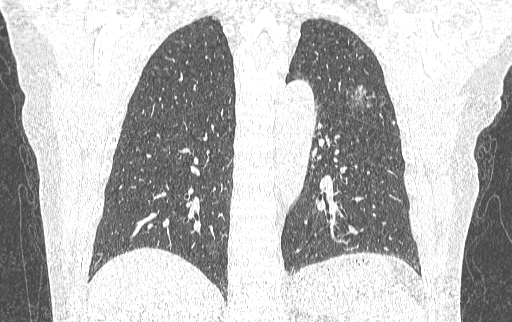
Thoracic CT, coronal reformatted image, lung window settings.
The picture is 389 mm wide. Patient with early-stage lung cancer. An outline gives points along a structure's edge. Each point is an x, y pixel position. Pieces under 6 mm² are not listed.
On this image: A nodule is seen in the left lung, surrounded by aerated lung; it measures about 2.1 x 2.0 cm here. Its outline runs through 357,86 366,87 369,95 369,100 367,101 363,110 353,110 352,107 349,106 350,96 347,94 347,88 352,88.
Conclusion: This is the known early-stage lung cancer.